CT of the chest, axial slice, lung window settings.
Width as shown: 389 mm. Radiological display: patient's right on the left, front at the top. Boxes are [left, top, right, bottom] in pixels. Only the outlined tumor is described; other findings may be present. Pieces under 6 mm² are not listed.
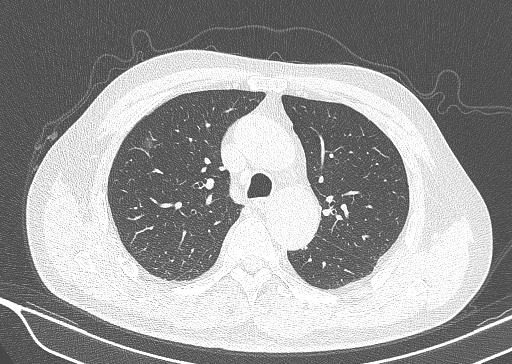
FINDINGS: This slice shows a pure ground-glass nodule in the right lung, surrounded by aerated lung, anteriorly, about 13 by 8 mm. Its bounding box is [145, 138, 158, 149].
Impression: Primary lung cancer should be considered.